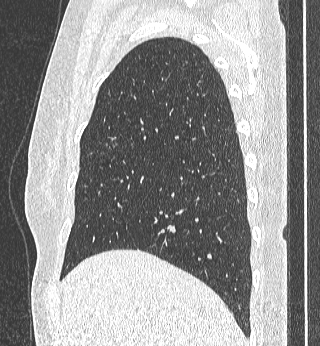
CT of the lungs, sagittal reformatted image of the right lung, lung window (level -600, width 1500 HU).
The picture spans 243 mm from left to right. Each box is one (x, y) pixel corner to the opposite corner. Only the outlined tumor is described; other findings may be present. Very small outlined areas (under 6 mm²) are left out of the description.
Description: Two separate areas of tumor are outlined on this plane. The tumor lies in the mid right lung, surrounded by aerated lung, anteriorly. Part 1 measures about 1.0 x 1.0 cm. Part 2 measures about 5 by 3 mm. Part 1. Its bounding box is (105, 138) to (117, 150). Part 2. It lies within (99, 140) to (102, 145).
Summary: Primary lung cancer should be considered.